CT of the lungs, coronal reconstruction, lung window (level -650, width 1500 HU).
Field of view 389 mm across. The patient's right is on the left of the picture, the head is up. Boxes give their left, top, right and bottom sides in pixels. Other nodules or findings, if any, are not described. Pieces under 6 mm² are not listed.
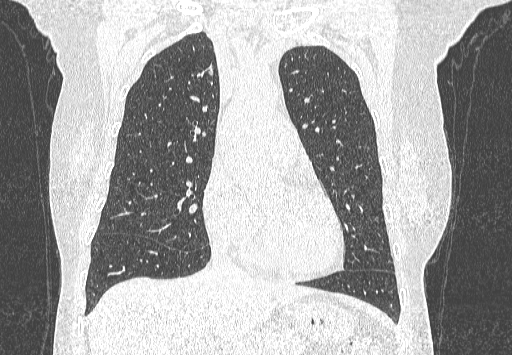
Findings: Nodule within the upper right lung, about 11 by 8 mm in this plane. Position: left=204, top=62, right=213, bottom=75.
Impression: Concerning for primary lung cancer.